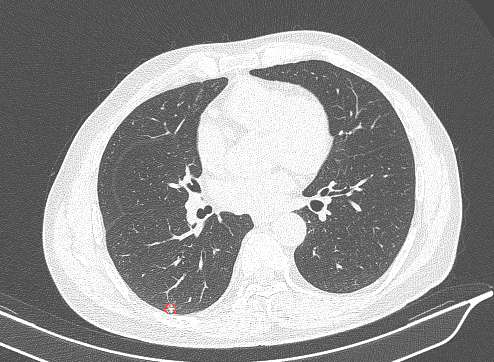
CT of the chest, axial slice, lung window (level -700, width 1500 HU).
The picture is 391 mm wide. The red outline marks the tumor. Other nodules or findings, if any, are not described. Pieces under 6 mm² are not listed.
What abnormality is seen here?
There is a nodule in the right lung, posteriorly, measuring about 8 x 7 mm on this slice. Primary lung cancer should be considered.